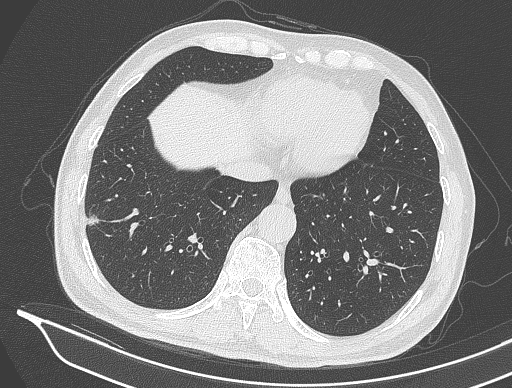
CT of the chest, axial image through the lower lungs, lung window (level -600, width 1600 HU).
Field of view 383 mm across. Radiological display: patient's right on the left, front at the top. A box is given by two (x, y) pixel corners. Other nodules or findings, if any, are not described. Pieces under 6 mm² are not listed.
Description: A nodule is seen in the lower right lung; it measures about 10 x 10 mm here. Its bounding box is (86, 214)-(98, 226).
IMPRESSION: Primary lung cancer should be considered.